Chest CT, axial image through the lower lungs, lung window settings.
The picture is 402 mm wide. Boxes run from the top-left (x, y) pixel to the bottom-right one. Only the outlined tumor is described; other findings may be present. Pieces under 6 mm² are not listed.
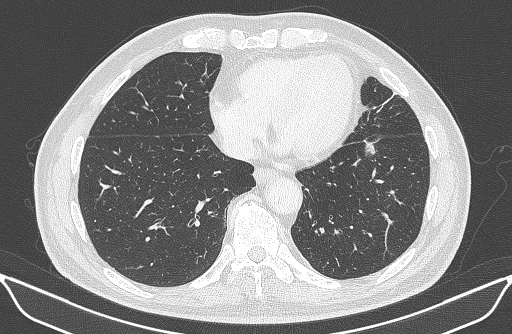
Description: A nodule is seen in the lower left lung, surrounded by aerated lung; it measures about 14 by 10 mm here. Its bounding box is (364, 140) to (375, 156).
Impression: Suspicious for primary lung cancer.